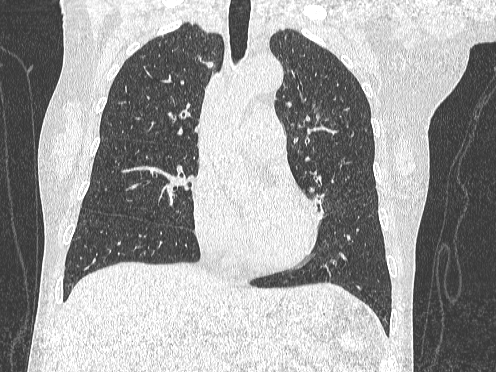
CT of the lungs, coronal reformatted image, lung window (level -600, width 1500 HU).
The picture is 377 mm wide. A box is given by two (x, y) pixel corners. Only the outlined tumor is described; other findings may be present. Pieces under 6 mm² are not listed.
FINDINGS: The outlined tumor is cut in two separate parts on this plane. The tumor lies in the left lung, surrounded by aerated lung. Part 1 measures about 15 by 6 mm. Part 2 measures about 6 x 4 mm. Only the margin of the tumor lies in this plane. Part 1. It lies within (316, 104)-(322, 123). Part 2. Position: (322, 117)-(326, 123).